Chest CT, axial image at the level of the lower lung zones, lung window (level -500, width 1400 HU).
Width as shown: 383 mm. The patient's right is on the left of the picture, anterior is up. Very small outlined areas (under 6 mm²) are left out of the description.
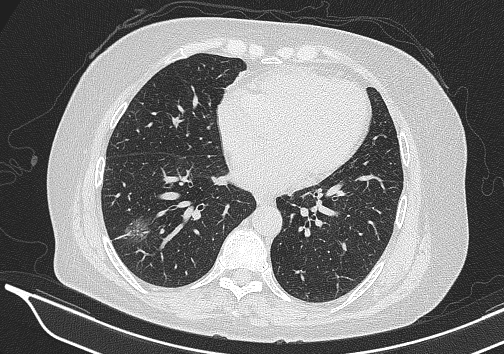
Findings: This slice shows a nodule within the lower right lung, with aerated lung around it, posteriorly, about 2.2 x 1.9 cm.
Summary: Primary lung cancer should be considered.